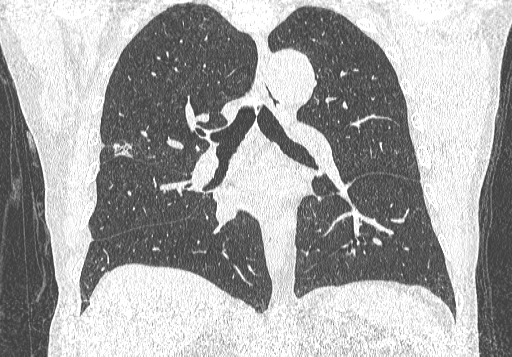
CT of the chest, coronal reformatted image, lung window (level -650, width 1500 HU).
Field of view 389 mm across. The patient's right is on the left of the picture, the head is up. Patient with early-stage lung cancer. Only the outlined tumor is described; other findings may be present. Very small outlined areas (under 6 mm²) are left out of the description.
FINDINGS: There is a lesion in the mid right lung, surrounded by aerated lung, measuring about 23 by 15 mm on this plane.
Conclusion: In keeping with the known early-stage lung cancer.